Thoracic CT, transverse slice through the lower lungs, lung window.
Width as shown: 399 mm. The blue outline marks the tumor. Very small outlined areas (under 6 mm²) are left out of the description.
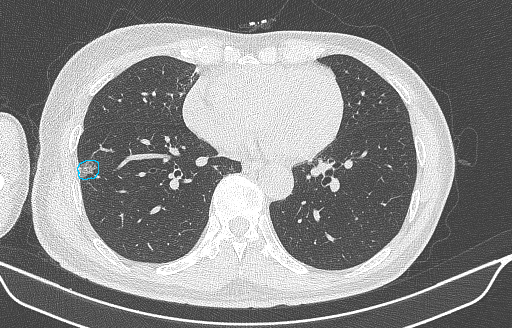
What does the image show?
There is a nodule within the lower right lung, measuring about 18 x 15 mm on this slice. Concerning for primary lung cancer.